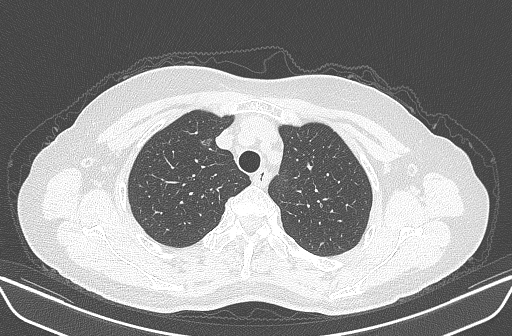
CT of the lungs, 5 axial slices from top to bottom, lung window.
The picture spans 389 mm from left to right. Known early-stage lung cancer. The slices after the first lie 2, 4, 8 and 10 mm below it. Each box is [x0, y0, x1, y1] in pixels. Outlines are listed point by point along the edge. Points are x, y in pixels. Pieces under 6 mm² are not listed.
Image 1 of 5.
This slice shows a nodule in the upper right lung, surrounded by aerated lung, toward the front, about 9 by 7 mm. Its bounding box is [200, 138, 211, 146].
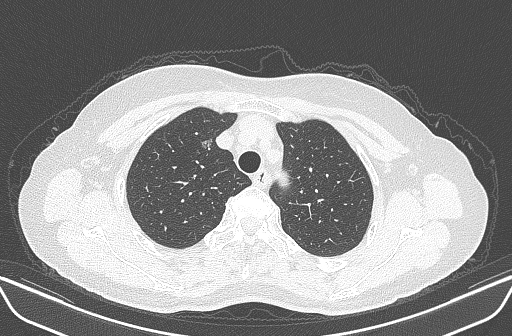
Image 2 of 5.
At this level it is about 9 by 8 mm. Position: [201, 139, 212, 148].
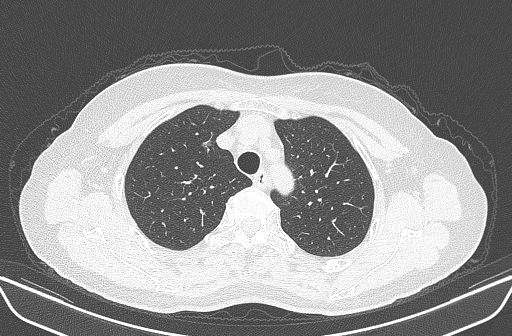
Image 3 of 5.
At this level it is about 13 x 7 mm. Outline: 213,133 213,138 211,139 210,146 203,146 203,142 207,141 209,136 212,135.
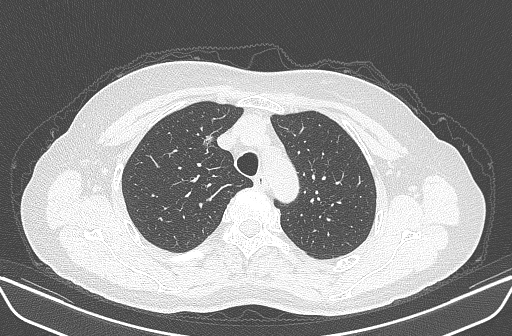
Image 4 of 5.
At this level it is about 12 by 9 mm. Location on the image: [202, 134, 213, 147].
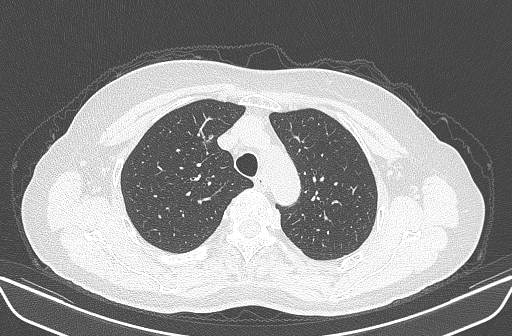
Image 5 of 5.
A nodule is seen in the upper right lung, toward the front; it measures about 12 x 10 mm here. Position: [201, 134, 214, 147].
IMPRESSION: Nodule measuring 12 by 10 mm on its widest slice and 16 mm from top to bottom, volume about 0.75 mL. This is the known early-stage lung cancer.